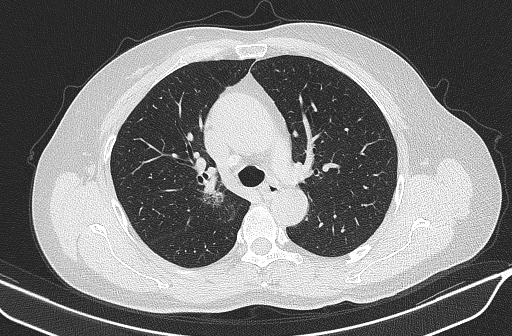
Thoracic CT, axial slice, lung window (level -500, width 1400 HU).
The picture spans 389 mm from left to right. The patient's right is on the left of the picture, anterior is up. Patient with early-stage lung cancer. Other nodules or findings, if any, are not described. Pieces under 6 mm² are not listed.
A nodule is seen in the right lung; it measures about 19 by 16 mm here. This is the known early-stage lung cancer.